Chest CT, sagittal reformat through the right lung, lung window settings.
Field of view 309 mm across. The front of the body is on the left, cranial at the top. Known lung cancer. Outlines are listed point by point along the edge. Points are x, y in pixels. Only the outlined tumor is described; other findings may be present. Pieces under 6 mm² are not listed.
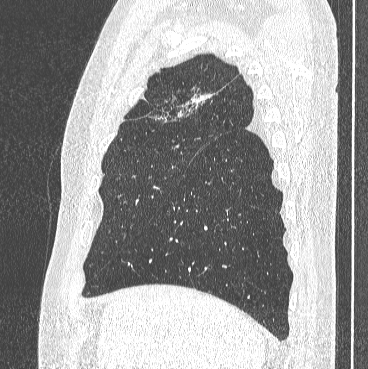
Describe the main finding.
This plane shows a mass within the right lung, with aerated lung around it, about 5.1 x 2.5 cm. This is the known lung cancer.
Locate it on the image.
Its outline runs through (192, 89) (201, 90) (205, 96) (205, 103) (198, 113) (192, 117) (183, 119) (176, 117) (174, 119) (163, 120) (161, 125) (149, 118) (150, 114) (157, 112) (163, 105) (163, 102) (169, 99) (172, 94) (183, 95) (189, 93).